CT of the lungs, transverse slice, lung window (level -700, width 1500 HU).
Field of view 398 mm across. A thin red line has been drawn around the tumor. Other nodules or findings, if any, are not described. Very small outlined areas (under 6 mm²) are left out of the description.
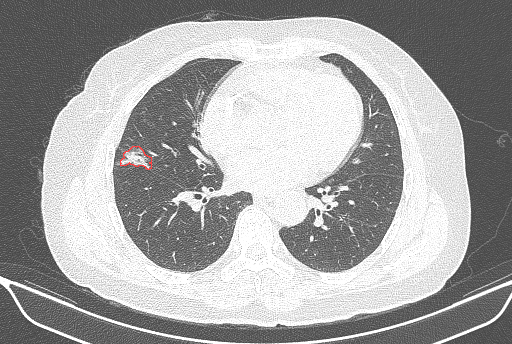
There is a nodule within the right lung, with aerated lung around it, measuring about 2.4 x 1.6 cm on this slice. Suspicious for primary lung cancer.